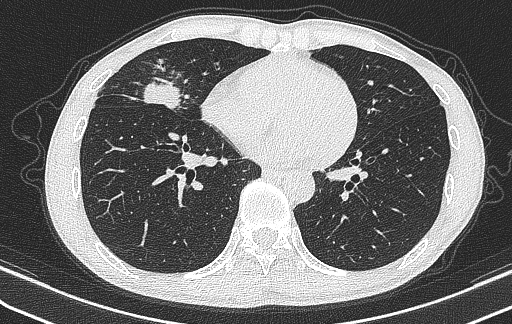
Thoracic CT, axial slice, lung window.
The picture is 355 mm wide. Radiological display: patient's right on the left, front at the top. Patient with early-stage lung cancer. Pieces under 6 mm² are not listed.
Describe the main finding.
A lesion is seen in the right lung, surrounded by aerated lung, toward the front; it measures about 27 x 24 mm here. In keeping with the known early-stage lung cancer.